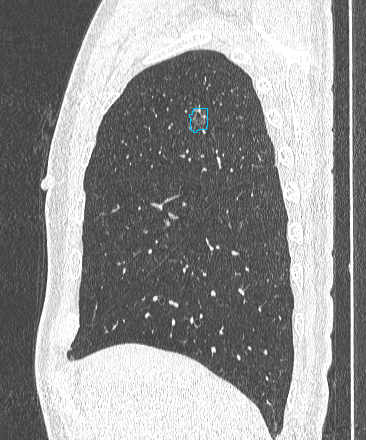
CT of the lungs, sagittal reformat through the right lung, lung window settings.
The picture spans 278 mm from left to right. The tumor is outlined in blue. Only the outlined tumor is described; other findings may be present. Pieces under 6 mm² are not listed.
On this image: Nodule within the upper right lung, with aerated lung around it, about 20 by 16 mm in this plane.
IMPRESSION: Concerning for primary lung cancer.